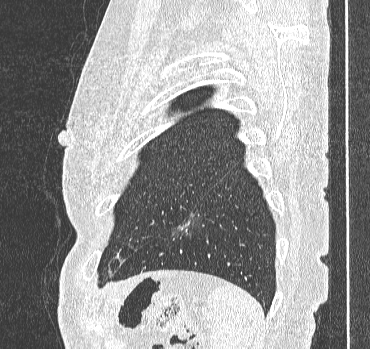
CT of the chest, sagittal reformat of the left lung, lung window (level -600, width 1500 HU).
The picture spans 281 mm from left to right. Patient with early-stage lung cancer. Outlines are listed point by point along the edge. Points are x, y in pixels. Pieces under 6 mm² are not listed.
FINDINGS: Nodule within the lower left lung, with aerated lung around it, about 27 by 16 mm in this plane. Outline: 189,215 197,215 199,218 201,218 201,224 195,225 195,228 191,232 191,237 182,237 181,239 177,236 172,237 171,233 174,226 176,228 178,224 182,223 183,218 187,218.
IMPRESSION: This is the known early-stage lung cancer.